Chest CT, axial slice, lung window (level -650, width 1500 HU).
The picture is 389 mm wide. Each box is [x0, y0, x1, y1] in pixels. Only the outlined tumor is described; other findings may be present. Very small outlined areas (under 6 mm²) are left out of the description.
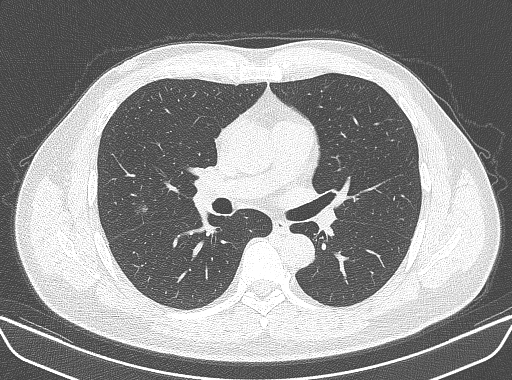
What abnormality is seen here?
There is a nodule within the mid right lung, with aerated lung around it, measuring about 11 x 10 mm on this slice. Primary lung cancer should be considered.
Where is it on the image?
It lies within [136, 202, 148, 214].